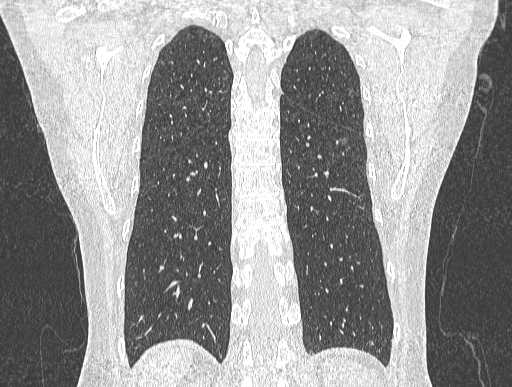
CT of the lungs, coronal reformat, lung window (level -600, width 1600 HU).
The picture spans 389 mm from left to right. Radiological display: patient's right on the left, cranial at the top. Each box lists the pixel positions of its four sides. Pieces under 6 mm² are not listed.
On this image: Nodule in the mid left lung, surrounded by aerated lung, about 12 x 10 mm in this plane. Only the margin of the tumor lies in this plane. Position: left=336, top=134, right=348, bottom=146.